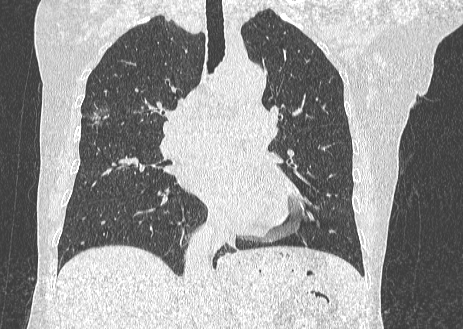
CT of the chest, coronal reconstruction, lung window.
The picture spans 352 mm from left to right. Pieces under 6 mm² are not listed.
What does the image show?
Nodule within the mid right lung, with aerated lung around it, about 22 x 15 mm in this plane. Primary lung cancer should be considered.